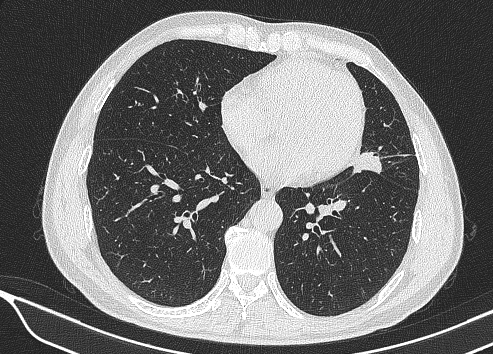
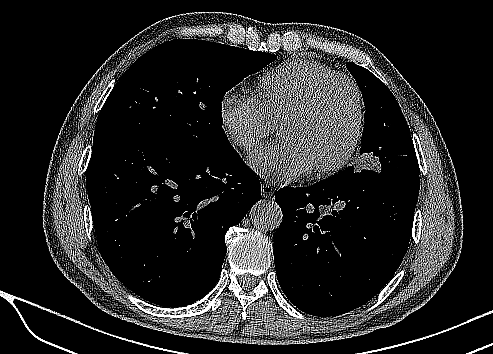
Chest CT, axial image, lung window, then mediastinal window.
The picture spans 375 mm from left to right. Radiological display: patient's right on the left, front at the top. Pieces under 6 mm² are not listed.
{"findings": "This slice shows a solid nodule within the left lung, about 24 x 19 mm.", "impression": "Suspicious for primary lung cancer."}